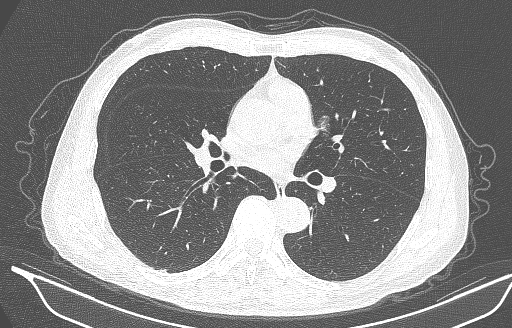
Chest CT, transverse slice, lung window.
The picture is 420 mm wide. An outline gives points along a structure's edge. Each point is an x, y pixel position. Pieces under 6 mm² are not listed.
Findings: Nodule in the mid left lung, surrounded by aerated lung, about 17 x 13 mm in this plane. Its edge follows 324,115 329,116 330,118 329,122 331,128 329,134 325,135 322,134 321,132 319,127 320,123 318,120 319,117.
IMPRESSION: Primary lung cancer should be considered.